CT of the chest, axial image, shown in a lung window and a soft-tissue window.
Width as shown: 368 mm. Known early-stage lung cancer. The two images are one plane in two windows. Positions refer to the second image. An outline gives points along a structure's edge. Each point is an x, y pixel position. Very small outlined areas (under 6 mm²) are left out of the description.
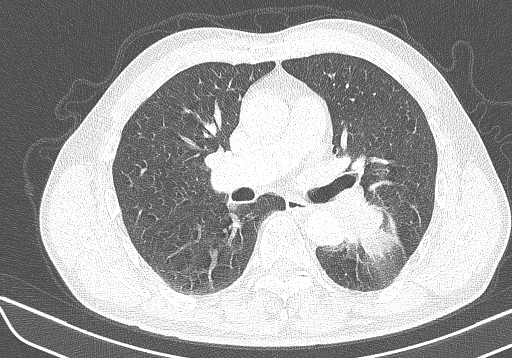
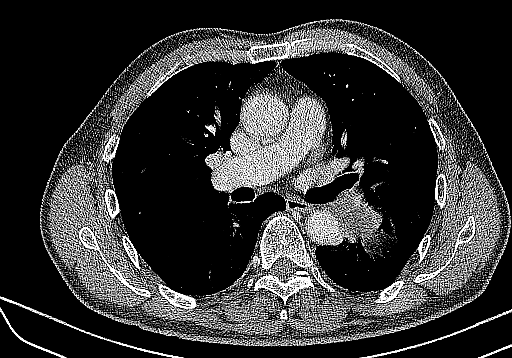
FINDINGS: Solid mass within the mid left lung, posteriorly, about 47 by 34 mm in this plane. It has a median attenuation of about 25 HU. Its outline runs through (349, 198) (365, 202) (368, 206) (376, 209) (383, 218) (386, 217) (388, 219) (386, 234) (390, 238) (390, 243) (387, 249) (385, 248) (376, 253) (367, 254) (361, 246) (353, 246) (342, 235) (340, 229) (341, 221) (338, 215) (343, 203).
Conclusion: This is the known early-stage lung cancer.